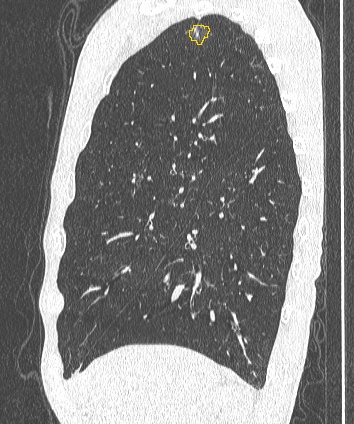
Chest CT, sagittal reconstruction through the left lung, lung window settings.
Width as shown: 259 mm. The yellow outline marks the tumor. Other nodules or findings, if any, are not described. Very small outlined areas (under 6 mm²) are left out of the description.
FINDINGS: A nodule is seen within the upper left lung, with aerated lung around it; it measures about 1.5 x 1.3 cm here.
Conclusion: Primary lung cancer should be considered.